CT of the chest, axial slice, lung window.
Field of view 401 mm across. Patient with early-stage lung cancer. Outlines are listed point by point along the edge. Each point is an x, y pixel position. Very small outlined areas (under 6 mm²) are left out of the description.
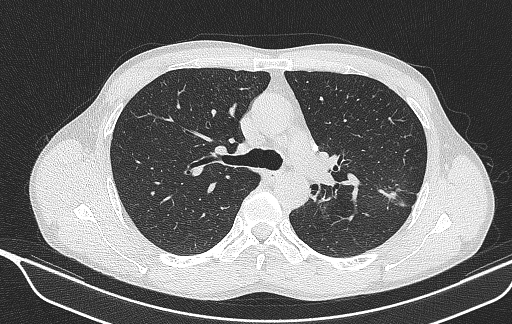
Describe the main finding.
This slice shows a nodule in the left lung, surrounded by aerated lung, about 20 by 15 mm. In keeping with the known early-stage lung cancer.
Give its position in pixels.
Its outline runs through (390, 182) (395, 186) (401, 185) (403, 187) (403, 189) (399, 193) (396, 194) (398, 197) (400, 196) (405, 199) (405, 201) (403, 203) (397, 199) (391, 200) (389, 198) (393, 194) (391, 191) (389, 192) (387, 190) (389, 187) (388, 184).